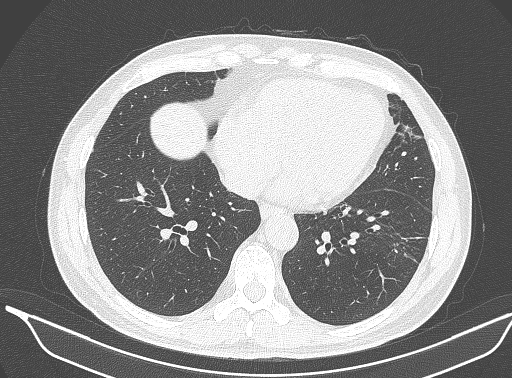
Thoracic CT, axial image, lung window settings.
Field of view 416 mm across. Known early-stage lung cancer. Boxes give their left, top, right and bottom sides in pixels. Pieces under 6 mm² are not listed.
{"findings": "A nodule is seen in the left lung, surrounded by aerated lung; it measures about 9 by 7 mm here. This slice lies near the lower end of the tumor.", "position": "left=393, top=240, right=402, bottom=248."}